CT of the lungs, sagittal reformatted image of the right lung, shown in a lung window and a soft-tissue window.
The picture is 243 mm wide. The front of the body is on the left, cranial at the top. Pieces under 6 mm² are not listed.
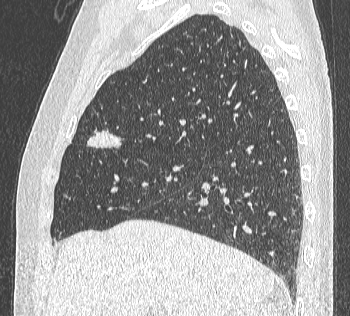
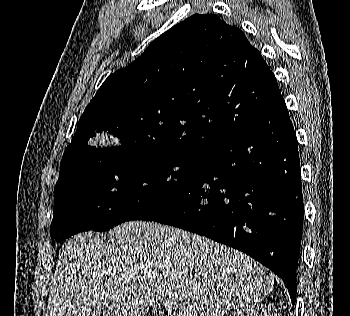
FINDINGS: Lesion in the mid right lung, surrounded by aerated lung, anteriorly, about 24 by 15 mm in this plane. It has a median density of about 15 HU.
Conclusion: Suspicious for primary lung cancer.